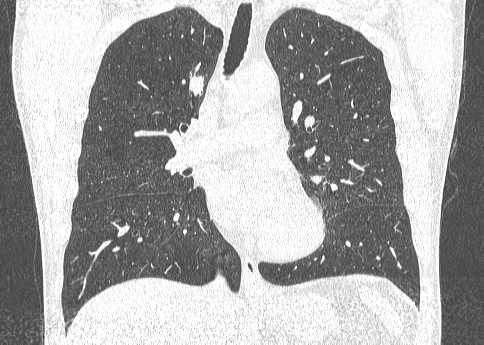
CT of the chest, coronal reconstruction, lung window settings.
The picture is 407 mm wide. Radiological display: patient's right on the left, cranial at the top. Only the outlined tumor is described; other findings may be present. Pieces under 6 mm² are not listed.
Findings: This plane shows a solid nodule within the upper right lung, with aerated lung around it, about 2.2 x 1.3 cm.
IMPRESSION: Concerning for primary lung cancer.